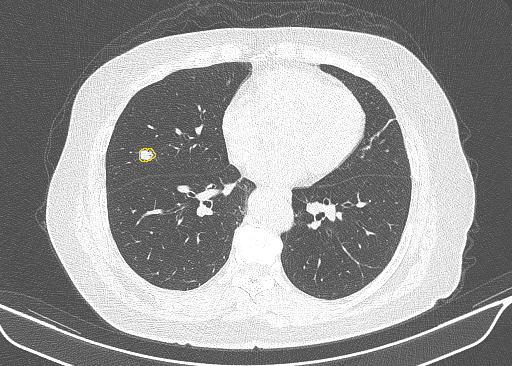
CT of the chest, axial image, lung window settings.
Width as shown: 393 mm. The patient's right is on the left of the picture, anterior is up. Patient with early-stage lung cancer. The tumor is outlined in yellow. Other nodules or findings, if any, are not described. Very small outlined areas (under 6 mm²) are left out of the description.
Solid nodule within the right lung, with aerated lung around it, about 12 by 9 mm in this plane. This is the known early-stage lung cancer.